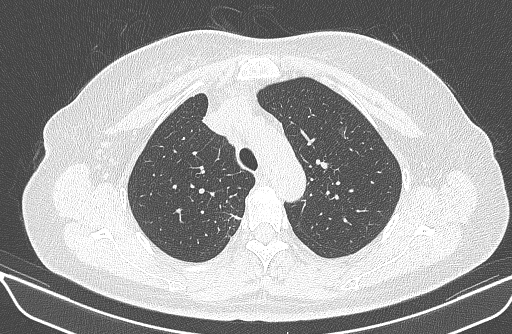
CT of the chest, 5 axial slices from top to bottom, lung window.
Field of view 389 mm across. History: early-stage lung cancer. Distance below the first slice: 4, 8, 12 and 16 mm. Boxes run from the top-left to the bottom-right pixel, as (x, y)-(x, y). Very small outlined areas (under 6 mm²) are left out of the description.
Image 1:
There is a nodule in the upper left lung, surrounded by aerated lung, toward the front, measuring about 13 by 10 mm on this slice. The tumor is larger on the slices below. It lies within (338, 127)-(352, 139).
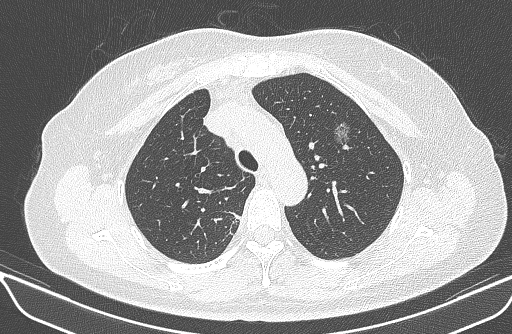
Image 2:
It measures about 18 by 15 mm on this slice. Position: (333, 122)-(350, 145).
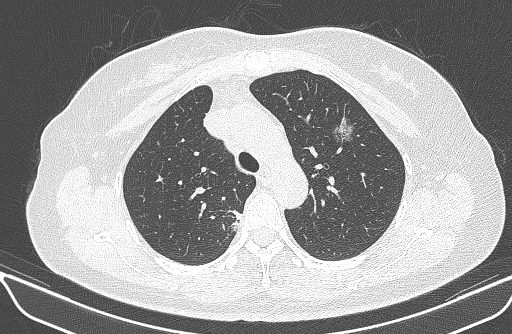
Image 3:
At this level it is about 2.1 x 1.8 cm. Its bounding box is (333, 117)-(355, 143).
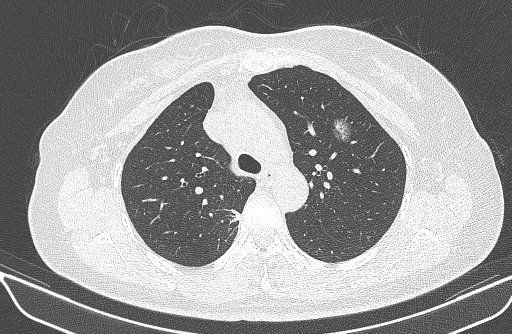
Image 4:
It measures about 21 by 16 mm on this slice. Location on the image: (333, 119)-(353, 141).
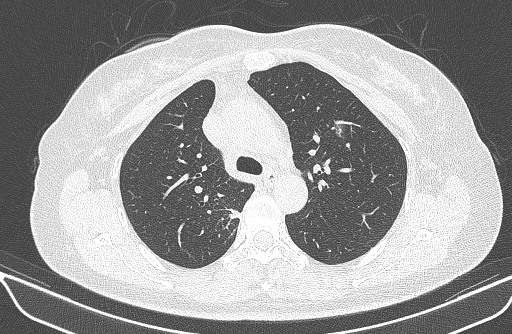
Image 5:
The nodule measures about 17 x 11 mm here. It lies within (334, 122)-(352, 138).
Impression: The nodule measures 21 by 18 mm at its widest and spans 22 mm craniocaudally. This is the known early-stage lung cancer.